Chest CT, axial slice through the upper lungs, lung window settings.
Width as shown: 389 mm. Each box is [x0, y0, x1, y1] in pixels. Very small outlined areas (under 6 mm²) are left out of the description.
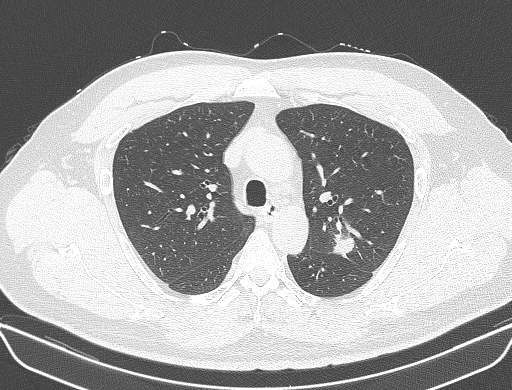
FINDINGS: There is a solid lesion in the upper left lung, surrounded by aerated lung, toward the back, measuring about 25 by 18 mm on this slice. Location on the image: [332, 226, 354, 258].
Summary: Concerning for primary lung cancer.